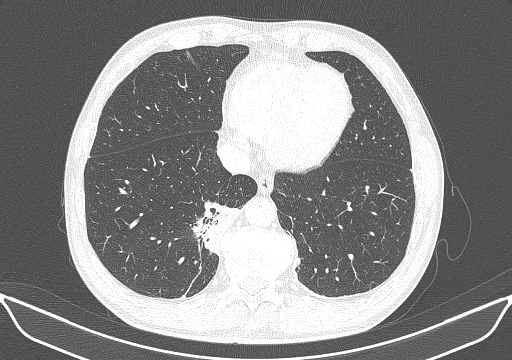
Chest CT, axial image at the level of the lower lung zones, lung window (level -700, width 1500 HU).
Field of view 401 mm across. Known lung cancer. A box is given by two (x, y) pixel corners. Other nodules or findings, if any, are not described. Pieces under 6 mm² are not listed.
{"findings": "There is a solid mass within the lower right lung, measuring about 43 by 29 mm on this slice.", "position": "Its bounding box is (196, 201)-(241, 254).", "impression": "In keeping with the known lung cancer."}